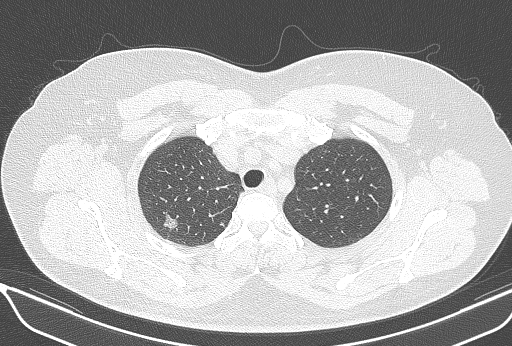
Chest CT, axial slice through the upper lungs, lung window settings.
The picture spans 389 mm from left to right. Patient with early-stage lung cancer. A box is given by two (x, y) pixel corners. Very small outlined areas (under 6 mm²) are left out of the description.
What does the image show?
This slice shows a nodule in the upper right lung, surrounded by aerated lung, posteriorly, about 14 by 11 mm. This is the known early-stage lung cancer.
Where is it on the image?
Position: (163, 214)-(177, 230).